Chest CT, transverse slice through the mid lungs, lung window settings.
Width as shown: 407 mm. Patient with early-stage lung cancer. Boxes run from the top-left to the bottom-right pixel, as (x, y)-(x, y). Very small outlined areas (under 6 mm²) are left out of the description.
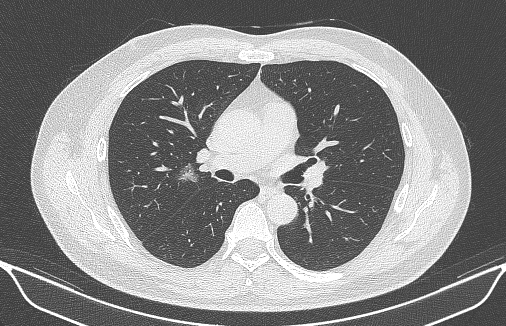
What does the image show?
A nodule is seen within the mid right lung, with aerated lung around it; it measures about 17 x 16 mm here. In keeping with the known early-stage lung cancer.
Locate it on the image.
Its bounding box is (177, 163)-(197, 183).